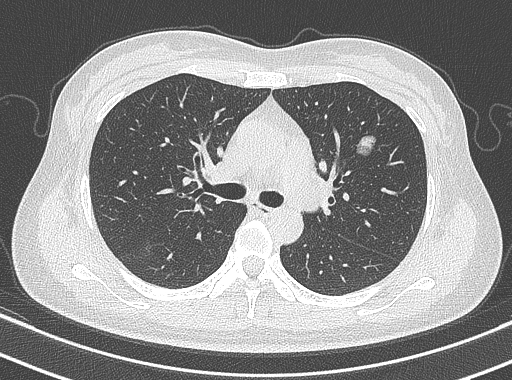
CT of the lungs, transverse slice, lung window.
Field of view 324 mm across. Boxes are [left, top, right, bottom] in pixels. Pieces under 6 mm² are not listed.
This slice shows a nodule in the left lung, surrounded by aerated lung, about 14 x 12 mm. It lies within [356, 137, 375, 154]. Primary lung cancer should be considered.